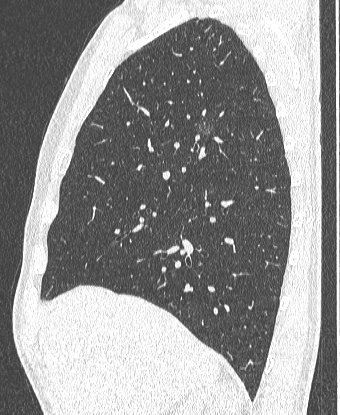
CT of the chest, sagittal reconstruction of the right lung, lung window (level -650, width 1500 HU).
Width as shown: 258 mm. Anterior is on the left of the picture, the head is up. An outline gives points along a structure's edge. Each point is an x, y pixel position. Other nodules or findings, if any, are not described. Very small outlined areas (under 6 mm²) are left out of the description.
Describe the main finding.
There is a nodule within the right lung, with aerated lung around it, measuring about 17 x 15 mm on this plane. Suspicious for primary lung cancer.
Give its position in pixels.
Outline: (203, 116) (212, 117) (213, 127) (215, 130) (214, 135) (201, 135) (201, 133) (198, 131) (197, 124) (199, 121) (202, 120).